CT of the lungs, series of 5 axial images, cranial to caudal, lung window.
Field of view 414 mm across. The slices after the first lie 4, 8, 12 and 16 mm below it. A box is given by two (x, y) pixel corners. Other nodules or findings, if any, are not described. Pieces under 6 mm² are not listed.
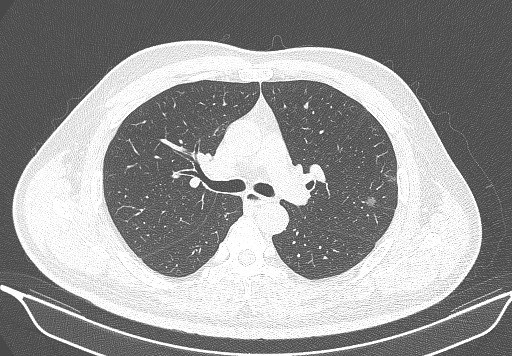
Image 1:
This slice shows a nodule in the left lung, surrounded by aerated lung, about 9 x 8 mm. The tumor is larger on the slices below. Its bounding box is (367, 196)-(376, 206).
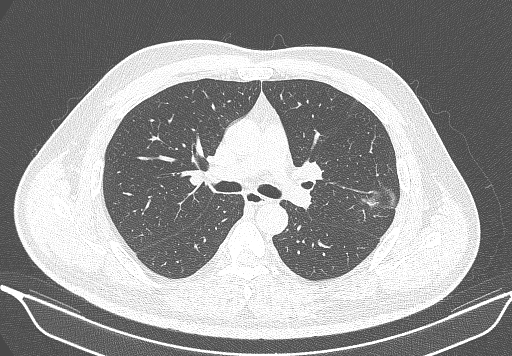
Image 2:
The nodule measures about 19 by 15 mm here. Position: (362, 191)-(384, 208).
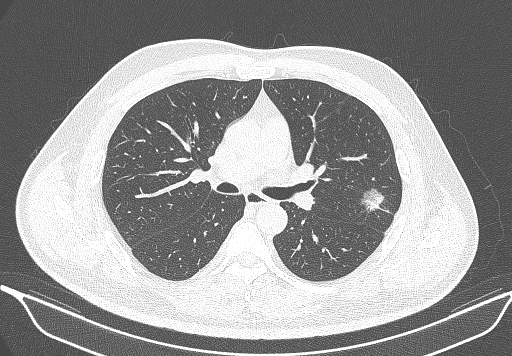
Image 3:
A nodule is seen within the mid left lung, with aerated lung around it; it measures about 20 by 20 mm here. Its bounding box is (360, 188)-(383, 210).
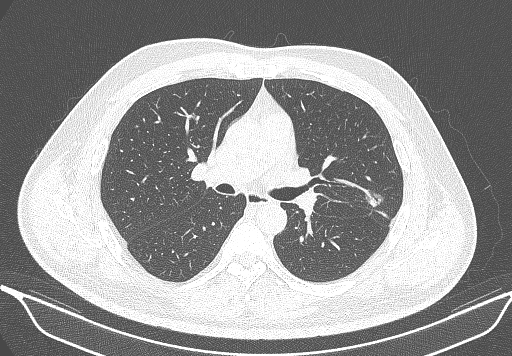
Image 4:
It measures about 17 by 13 mm on this slice. Position: (365, 189)-(383, 206).
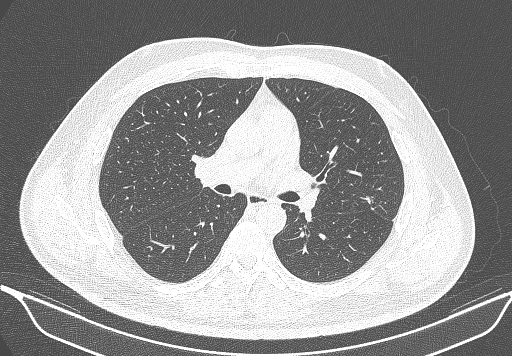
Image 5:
The nodule measures about 10 by 9 mm here. This slice lies near the lower end of the tumor. Position: (366, 195)-(376, 206).
Conclusion: Nodule measuring 20 x 20 mm on its widest slice and 21 mm from top to bottom, volume about 2.8 mL. Suspicious for primary lung cancer.